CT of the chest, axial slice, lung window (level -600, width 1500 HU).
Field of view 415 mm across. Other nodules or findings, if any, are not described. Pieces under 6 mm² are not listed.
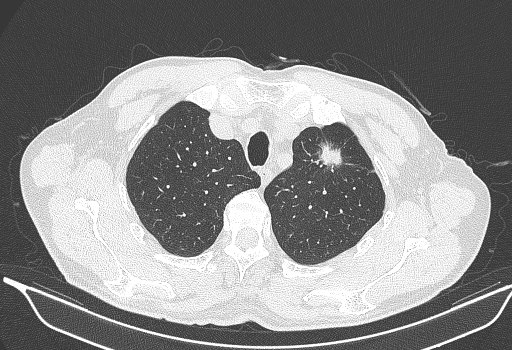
Solid nodule in the upper left lung, surrounded by aerated lung, about 24 x 20 mm in this plane. Primary lung cancer should be considered.